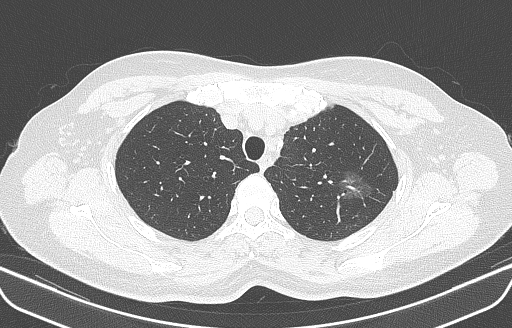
Thoracic CT, axial image, lung window settings.
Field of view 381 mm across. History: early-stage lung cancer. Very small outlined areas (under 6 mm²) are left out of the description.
{"findings": "There is a nodule in the upper left lung, surrounded by aerated lung, measuring about 28 x 24 mm on this slice.", "impression": "This is the known early-stage lung cancer."}